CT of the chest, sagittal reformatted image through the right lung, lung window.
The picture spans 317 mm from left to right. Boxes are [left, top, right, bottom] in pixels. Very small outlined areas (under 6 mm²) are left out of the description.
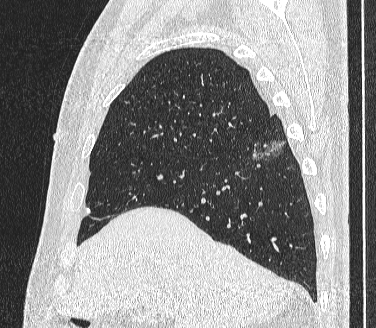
- Findings: A lesion is seen in the mid right lung, surrounded by aerated lung, posteriorly; it measures about 30 x 19 mm here.
- Position: [252, 140, 283, 162].
- Impression: Primary lung cancer should be considered.